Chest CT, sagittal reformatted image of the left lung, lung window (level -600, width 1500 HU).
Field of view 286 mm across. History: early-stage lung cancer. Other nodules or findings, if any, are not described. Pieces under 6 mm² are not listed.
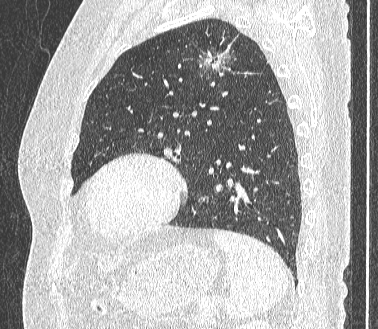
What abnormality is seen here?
A mass is seen in the upper left lung, surrounded by aerated lung; it measures about 33 by 26 mm here. This is the known early-stage lung cancer.